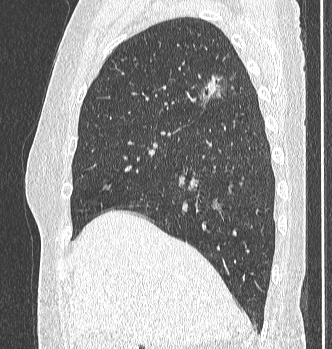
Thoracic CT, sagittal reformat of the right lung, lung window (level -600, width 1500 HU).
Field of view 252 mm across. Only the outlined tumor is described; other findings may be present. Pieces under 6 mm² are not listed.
On this image: A nodule is seen in the upper right lung, surrounded by aerated lung, toward the back; it measures about 25 x 19 mm here.
Conclusion: Primary lung cancer should be considered.